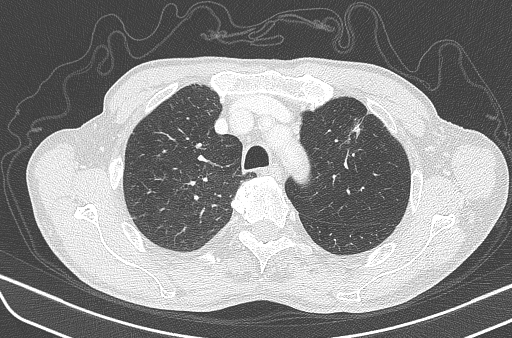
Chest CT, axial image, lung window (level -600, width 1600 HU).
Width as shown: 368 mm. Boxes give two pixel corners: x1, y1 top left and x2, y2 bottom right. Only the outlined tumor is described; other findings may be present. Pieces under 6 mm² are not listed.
On this image: A nodule is seen within the upper left lung, with aerated lung around it, anteriorly; it measures about 9 x 8 mm here. This slice lies near the upper end of the tumor. Position: x1=351 y1=124 x2=360 y2=135.